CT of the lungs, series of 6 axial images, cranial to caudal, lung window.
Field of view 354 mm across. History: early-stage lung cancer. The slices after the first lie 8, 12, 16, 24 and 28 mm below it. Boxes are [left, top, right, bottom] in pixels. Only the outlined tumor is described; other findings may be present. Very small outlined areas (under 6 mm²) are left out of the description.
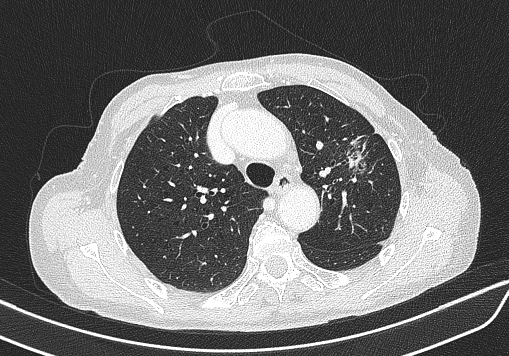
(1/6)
There is a lesion in the left lung, surrounded by aerated lung, measuring about 29 x 16 mm on this slice. This slice lies near the upper end of the tumor.
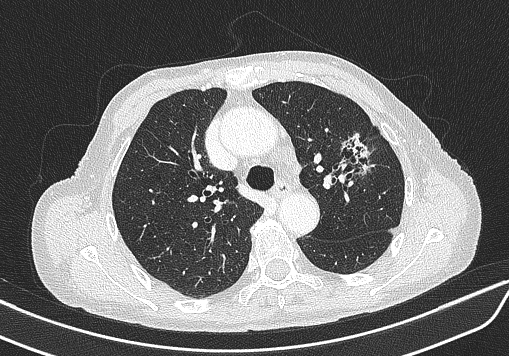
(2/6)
At this level it is about 35 x 22 mm.
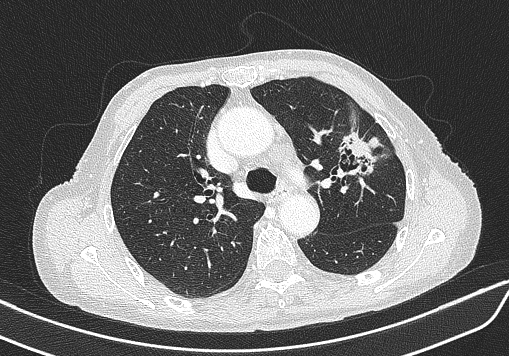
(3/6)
At this level it is about 38 by 32 mm.
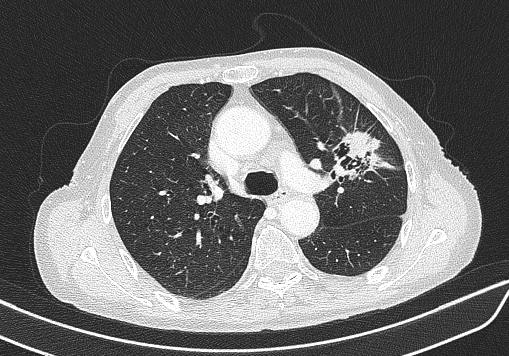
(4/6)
Mass within the mid left lung, with aerated lung around it, about 4.0 x 3.4 cm in this plane.
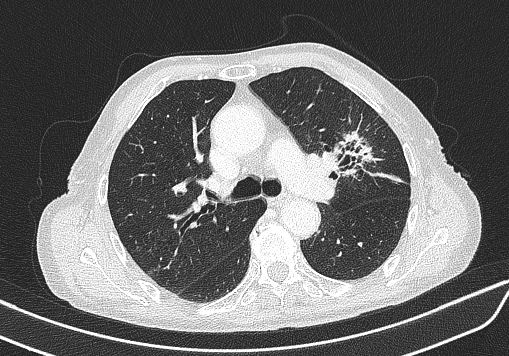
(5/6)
A mass is seen within the mid left lung; it measures about 3.6 x 2.7 cm here.
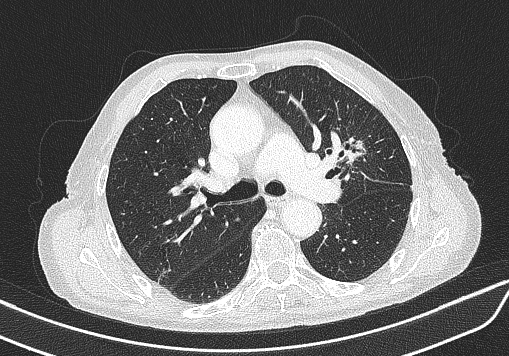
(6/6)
The outlined tumor is cut in two separate parts on this slice. The tumor lies within the mid left lung. Part 1 measures about 21 by 18 mm. Part 2 measures about 6 x 4 mm. The tumor is larger on the slices above. Part 1. Position: [340, 136, 369, 160]. Part 2. It lies within [349, 164, 353, 172].
Conclusion: Mass measuring 40 x 34 mm on its widest slice and 36 mm from top to bottom, volume about 17 mL. This is the known early-stage lung cancer.